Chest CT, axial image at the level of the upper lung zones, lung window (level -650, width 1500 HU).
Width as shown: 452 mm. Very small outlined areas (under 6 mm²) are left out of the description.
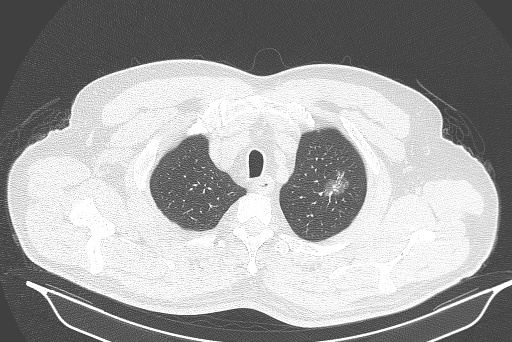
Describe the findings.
This slice shows a nodule in the upper left lung, surrounded by aerated lung, about 2.8 x 2.1 cm. Concerning for primary lung cancer.